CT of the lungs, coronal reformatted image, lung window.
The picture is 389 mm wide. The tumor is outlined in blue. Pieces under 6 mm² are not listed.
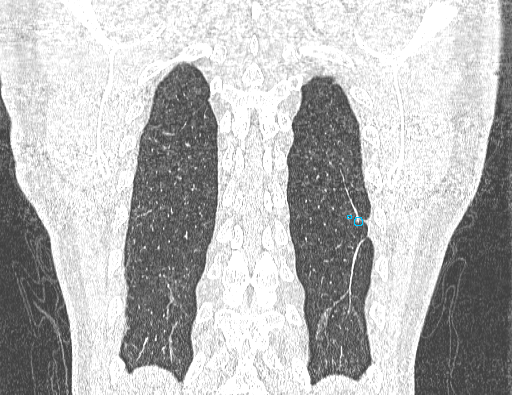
There is a nodule within the left lung, with aerated lung around it, measuring about 6 x 6 mm on this plane. Only the margin of the tumor lies in this plane.